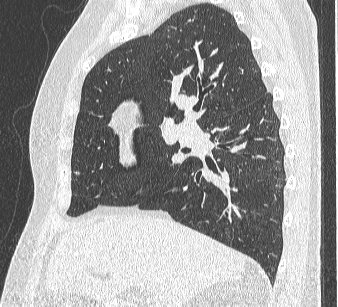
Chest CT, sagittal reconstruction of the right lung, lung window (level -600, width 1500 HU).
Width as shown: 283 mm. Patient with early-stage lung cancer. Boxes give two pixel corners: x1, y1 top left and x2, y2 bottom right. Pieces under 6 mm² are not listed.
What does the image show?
This plane shows a nodule in the right lung, toward the front, about 7 by 5 mm. This plane passes near the tumor's edge.
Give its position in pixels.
Position: x1=73 y1=172 x2=80 y2=176.